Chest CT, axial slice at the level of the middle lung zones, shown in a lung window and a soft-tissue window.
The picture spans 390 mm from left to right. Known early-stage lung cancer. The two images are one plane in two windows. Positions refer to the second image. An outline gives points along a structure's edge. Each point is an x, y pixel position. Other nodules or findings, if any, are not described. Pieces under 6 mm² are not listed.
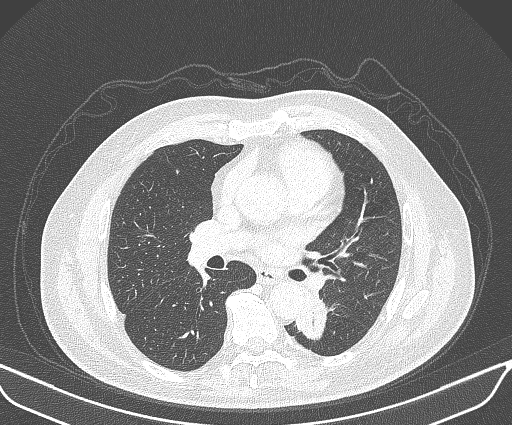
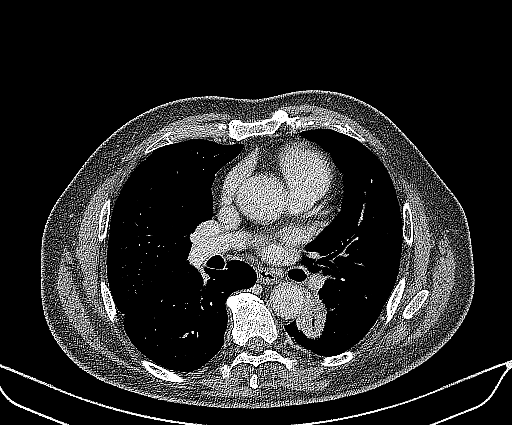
On this image: Solid mass within the mid left lung, posteriorly, about 3.7 x 2.3 cm in this plane. It has a median CT number of about 70 HU. Outline: 311,293 316,294 318,298 321,300 325,306 327,314 323,331 315,340 309,340 303,337 297,327 297,320 299,318 299,313 302,309 303,298.
Conclusion: In keeping with the known early-stage lung cancer.